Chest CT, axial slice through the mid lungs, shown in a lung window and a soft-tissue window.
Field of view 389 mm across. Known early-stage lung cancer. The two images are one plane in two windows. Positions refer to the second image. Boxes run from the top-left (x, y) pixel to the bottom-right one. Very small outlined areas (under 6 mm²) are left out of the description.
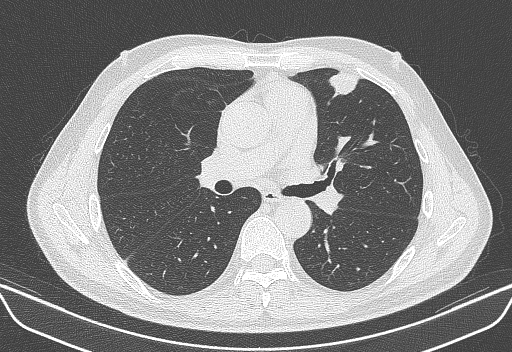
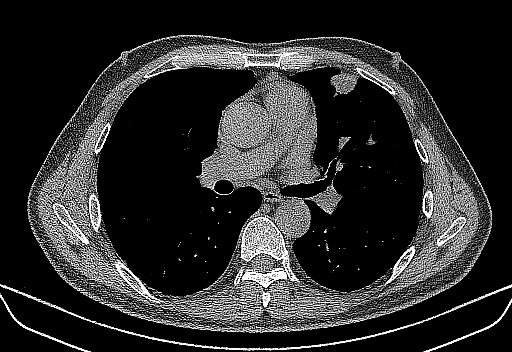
A solid nodule is seen within the mid left lung, anteriorly; it measures about 2.4 x 1.9 cm here. It has a median attenuation of about 15 HU. Its bounding box is (328, 70) to (358, 94). This is the known early-stage lung cancer.